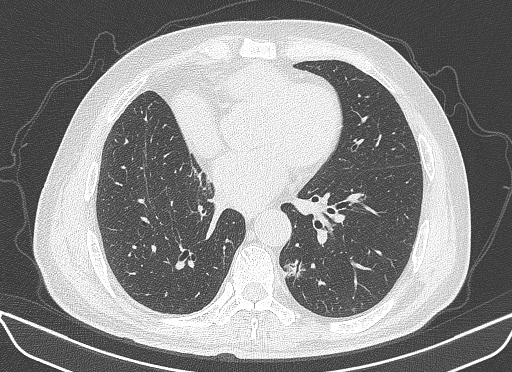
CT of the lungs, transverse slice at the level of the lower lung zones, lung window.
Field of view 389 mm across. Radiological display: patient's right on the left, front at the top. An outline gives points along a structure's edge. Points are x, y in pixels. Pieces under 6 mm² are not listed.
Description: This slice shows a nodule in the lower left lung, toward the back, about 18 x 14 mm. Outline: 292,260 301,261 306,269 304,274 298,277 289,277 285,275 284,268 286,264.
Conclusion: Primary lung cancer should be considered.